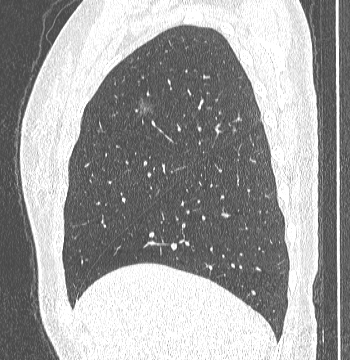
Chest CT, sagittal reformat of the right lung, lung window settings.
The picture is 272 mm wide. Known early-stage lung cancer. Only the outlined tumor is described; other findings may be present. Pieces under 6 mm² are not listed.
This plane shows a nodule in the right lung, surrounded by aerated lung, about 16 x 14 mm. In keeping with the known early-stage lung cancer.